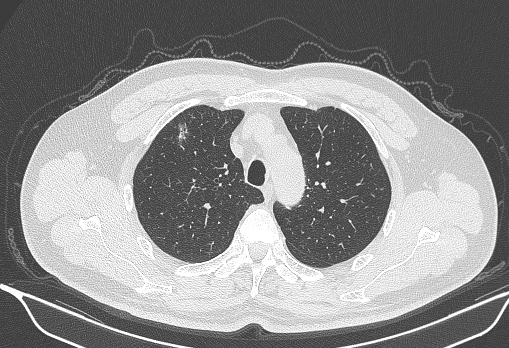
CT of the lungs, transverse slice through the upper lungs, lung window.
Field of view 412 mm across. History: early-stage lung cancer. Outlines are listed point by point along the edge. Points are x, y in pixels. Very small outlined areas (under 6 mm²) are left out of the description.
Findings: Nodule in the upper right lung, surrounded by aerated lung, toward the front, about 1.8 x 1.0 cm in this plane. Its edge follows (183, 122) (186, 123) (189, 130) (187, 132) (188, 135) (185, 138) (186, 139) (185, 142) (180, 143) (177, 138) (178, 136) (177, 134) (179, 131) (178, 126) (179, 124).
Summary: In keeping with the known early-stage lung cancer.